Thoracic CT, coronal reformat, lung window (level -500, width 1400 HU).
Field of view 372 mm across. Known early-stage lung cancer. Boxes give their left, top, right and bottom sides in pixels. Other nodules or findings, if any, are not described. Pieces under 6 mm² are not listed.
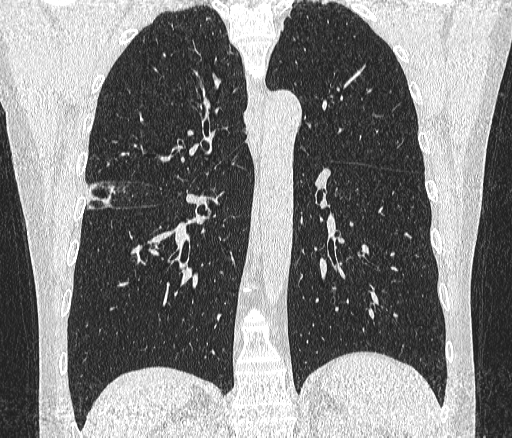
{"findings": "The outlined tumor is cut in three separate parts on this plane. The tumor lies in the mid right lung. Part 1 measures about 10 by 8 mm. Part 2 measures about 4 by 3 mm. Part 3 measures about 4 x 4 mm.", "position": "Part 1. Location on the image: left=87, top=184, right=96, bottom=194. Part 2. Position: left=99, top=186, right=102, bottom=190. Part 3. It lies within left=110, top=189, right=113, bottom=192.", "impression": "This is the known early-stage lung cancer."}